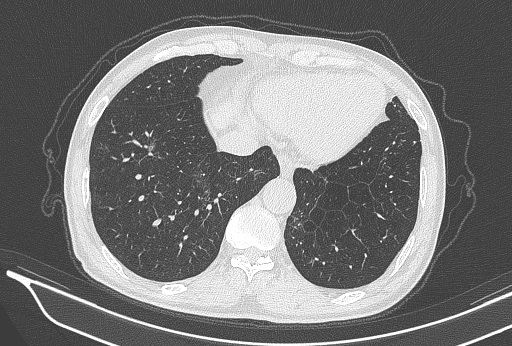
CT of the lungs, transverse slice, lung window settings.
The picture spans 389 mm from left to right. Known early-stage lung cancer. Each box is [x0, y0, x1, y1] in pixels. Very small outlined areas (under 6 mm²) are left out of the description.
On this image: A nodule is seen within the lower right lung, with aerated lung around it; it measures about 10 by 7 mm here. This slice lies near the upper end of the tumor. Location on the image: [146, 138, 155, 150].